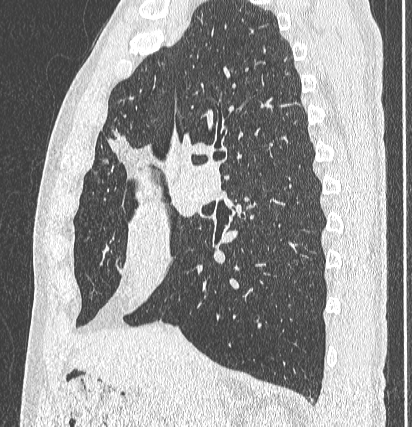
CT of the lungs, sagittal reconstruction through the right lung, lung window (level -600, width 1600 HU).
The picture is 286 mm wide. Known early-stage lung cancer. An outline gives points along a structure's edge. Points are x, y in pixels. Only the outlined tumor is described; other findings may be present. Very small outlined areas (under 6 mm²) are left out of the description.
Description: Lesion in the right lung, anteriorly, about 2.4 x 1.2 cm in this plane. Only the margin of the tumor lies in this plane. Its outline runs through (116, 130) (120, 131) (121, 136) (125, 140) (125, 143) (122, 146) (125, 152) (125, 161) (123, 163) (119, 163) (117, 161) (117, 157) (113, 155) (113, 151) (111, 149) (111, 144) (113, 142) (113, 134).